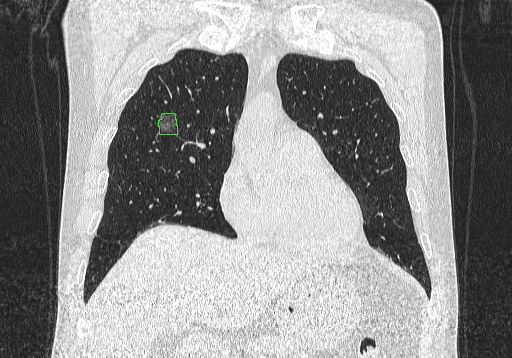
Chest CT, coronal reformatted image, lung window.
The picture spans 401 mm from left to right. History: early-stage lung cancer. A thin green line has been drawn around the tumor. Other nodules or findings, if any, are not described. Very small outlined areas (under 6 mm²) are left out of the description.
FINDINGS: This plane shows a ground-glass nodule in the mid right lung, surrounded by aerated lung, about 1.9 x 1.8 cm.
Impression: In keeping with the known early-stage lung cancer.